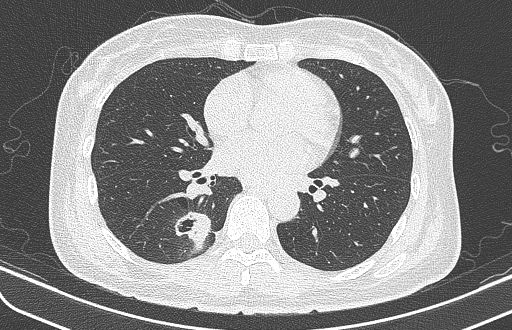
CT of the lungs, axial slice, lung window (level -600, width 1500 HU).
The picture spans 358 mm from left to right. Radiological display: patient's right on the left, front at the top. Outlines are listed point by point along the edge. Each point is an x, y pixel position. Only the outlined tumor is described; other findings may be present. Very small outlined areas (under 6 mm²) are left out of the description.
- Findings: There is a nodule in the right lung, posteriorly, measuring about 29 by 28 mm on this slice.
- Position: Its edge follows 188,210 194,210 200,214 202,213 207,215 211,223 210,231 205,240 200,245 194,248 190,246 190,240 188,237 178,236 175,231 171,228 174,223 173,221.
- Impression: Suspicious for primary lung cancer.